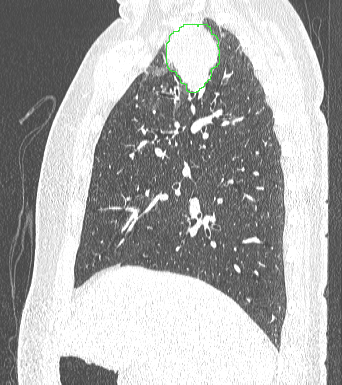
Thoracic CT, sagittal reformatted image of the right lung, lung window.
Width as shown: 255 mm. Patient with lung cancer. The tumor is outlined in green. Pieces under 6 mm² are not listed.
On this image: There is a solid mass within the upper right lung, measuring about 51 by 41 mm on this plane.
Impression: This is the known lung cancer.